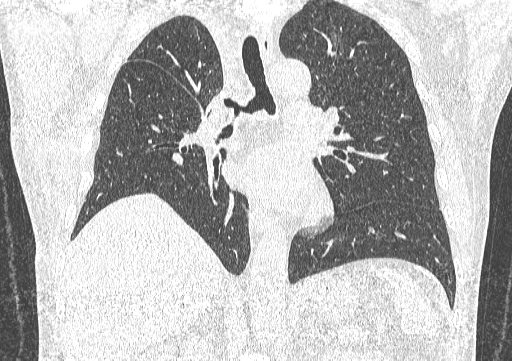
CT of the lungs, coronal reconstruction, lung window (level -650, width 1500 HU).
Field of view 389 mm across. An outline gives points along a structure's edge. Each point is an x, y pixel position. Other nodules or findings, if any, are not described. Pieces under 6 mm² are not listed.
FINDINGS: This plane shows a nodule within the upper left lung, with aerated lung around it, about 1.7 x 1.0 cm. Its edge follows 333,33 337,34 339,37 339,42 343,49 342,52 340,53 338,52 336,46 334,49 331,48 330,46 330,43 333,41 331,39 331,34.
Summary: Primary lung cancer should be considered.